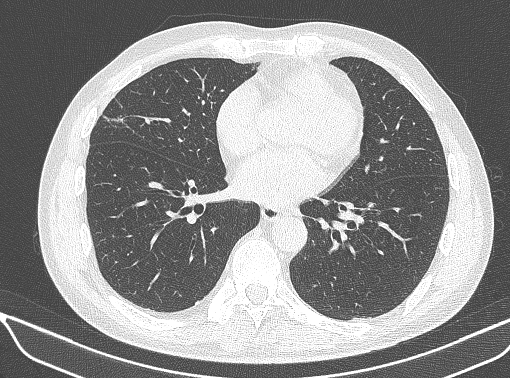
CT of the chest, axial slice, lung window settings.
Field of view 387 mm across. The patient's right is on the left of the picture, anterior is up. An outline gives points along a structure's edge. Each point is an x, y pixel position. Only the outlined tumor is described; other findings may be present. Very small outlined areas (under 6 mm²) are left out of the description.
- Findings: There is a nodule within the right lung, with aerated lung around it, toward the front, measuring about 17 by 10 mm on this slice.
- Position: (119, 108) (123, 109) (125, 113) (129, 116) (129, 118) (126, 121) (123, 119) (112, 120) (108, 117) (110, 114) (119, 116) (120, 114) (117, 111).
- Impression: Primary lung cancer should be considered.